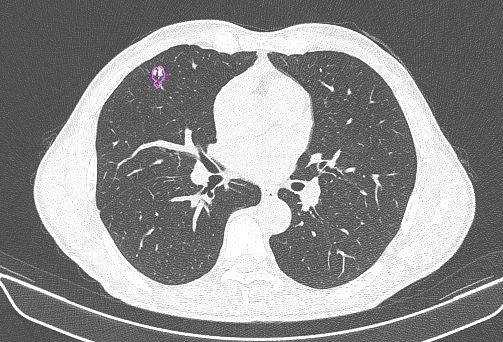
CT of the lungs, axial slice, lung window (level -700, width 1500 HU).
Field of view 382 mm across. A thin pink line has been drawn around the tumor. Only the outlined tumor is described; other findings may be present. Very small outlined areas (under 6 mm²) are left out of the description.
On this image: Nodule within the mid right lung, with aerated lung around it, anteriorly, about 15 by 9 mm in this plane. The tumor is larger on the slices above.